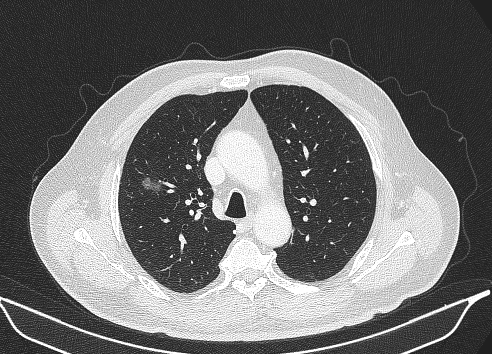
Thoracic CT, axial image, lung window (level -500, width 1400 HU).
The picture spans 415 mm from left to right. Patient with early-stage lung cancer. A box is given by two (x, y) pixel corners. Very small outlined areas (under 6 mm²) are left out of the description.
FINDINGS: Nodule in the right lung, surrounded by aerated lung, about 17 x 14 mm in this plane. Location on the image: (143, 177)-(162, 194).
IMPRESSION: In keeping with the known early-stage lung cancer.